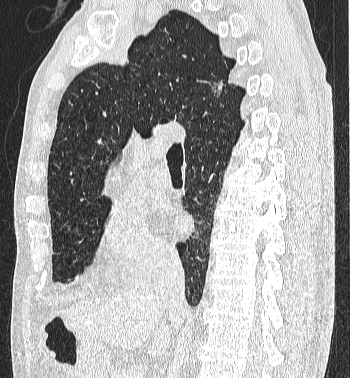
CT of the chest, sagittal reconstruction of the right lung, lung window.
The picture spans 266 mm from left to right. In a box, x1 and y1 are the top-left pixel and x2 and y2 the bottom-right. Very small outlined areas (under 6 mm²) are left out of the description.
On this image: This plane shows a nodule in the upper right lung, toward the back, about 13 by 10 mm. Only the margin of the tumor lies in this plane. Position: x1=212 y1=79 x2=223 y2=94.